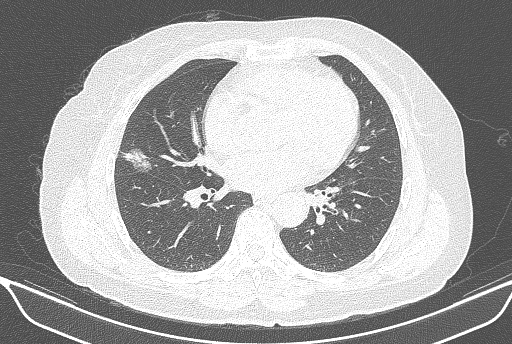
CT of the lungs, transverse slice through the mid lungs, lung window (level -700, width 1500 HU).
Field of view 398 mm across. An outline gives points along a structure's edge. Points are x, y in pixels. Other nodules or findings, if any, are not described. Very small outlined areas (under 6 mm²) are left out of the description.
- Findings: There is a nodule within the mid right lung, with aerated lung around it, measuring about 24 by 15 mm on this slice.
- Position: Its outline runs through 133,147 139,149 145,156 146,155 149,156 151,166 150,169 146,171 140,170 139,168 137,169 133,166 131,162 127,161 124,158 123,156 124,153 128,152.
- Impression: Primary lung cancer should be considered.